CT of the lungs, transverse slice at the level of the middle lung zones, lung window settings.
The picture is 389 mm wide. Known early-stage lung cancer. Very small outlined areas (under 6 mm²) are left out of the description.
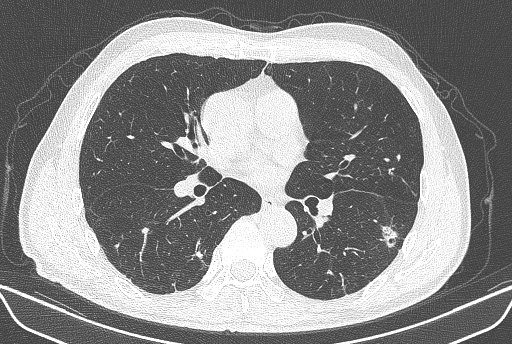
Nodule in the mid left lung, surrounded by aerated lung, posteriorly, about 19 by 13 mm in this plane. In keeping with the known early-stage lung cancer.